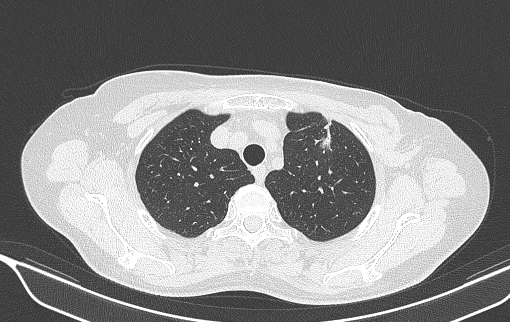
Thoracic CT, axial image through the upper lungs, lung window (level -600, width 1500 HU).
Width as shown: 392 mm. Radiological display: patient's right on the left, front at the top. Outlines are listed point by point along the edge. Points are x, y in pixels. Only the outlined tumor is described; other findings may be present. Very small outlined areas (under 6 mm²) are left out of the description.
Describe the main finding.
There is a nodule in the upper left lung, surrounded by aerated lung, toward the front, measuring about 22 by 15 mm on this slice. Suspicious for primary lung cancer.
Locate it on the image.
Its edge follows 326,125 329,127 328,129 332,133 332,136 330,139 331,141 329,144 332,149 329,152 327,151 324,152 314,143 316,139 318,138 320,139 325,136 323,133 326,130 324,128.